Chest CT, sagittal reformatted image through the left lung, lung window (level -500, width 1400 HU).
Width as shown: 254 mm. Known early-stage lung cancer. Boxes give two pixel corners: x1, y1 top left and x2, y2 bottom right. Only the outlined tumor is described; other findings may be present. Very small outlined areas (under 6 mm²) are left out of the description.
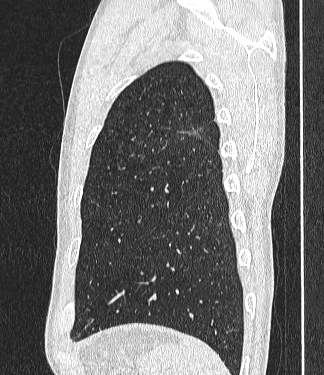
This plane shows a nodule in the left lung, surrounded by aerated lung, about 6 by 3 mm. This plane passes near the tumor's edge. It lies within x1=193 y1=130 x2=196 y2=136.